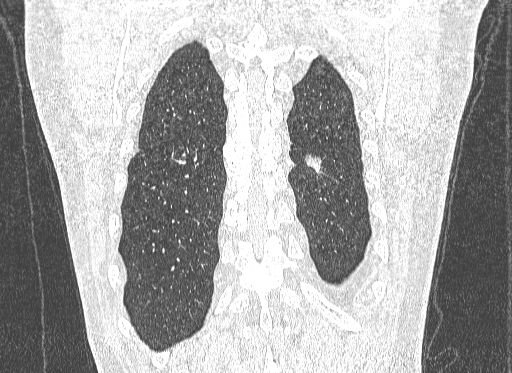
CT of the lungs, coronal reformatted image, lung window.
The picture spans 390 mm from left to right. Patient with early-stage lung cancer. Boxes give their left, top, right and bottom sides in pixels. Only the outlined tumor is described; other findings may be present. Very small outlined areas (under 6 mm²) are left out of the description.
FINDINGS: Lesion within the mid left lung, with aerated lung around it, about 12 x 9 mm in this plane. This plane passes near the tumor's edge. Position: left=304, top=159, right=318, bottom=168.